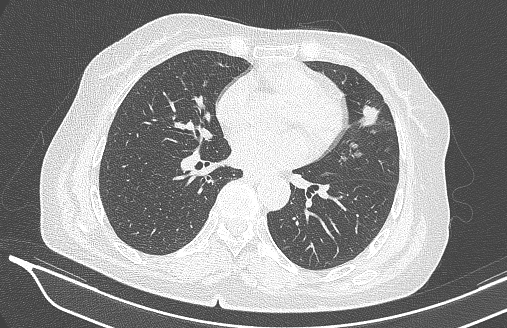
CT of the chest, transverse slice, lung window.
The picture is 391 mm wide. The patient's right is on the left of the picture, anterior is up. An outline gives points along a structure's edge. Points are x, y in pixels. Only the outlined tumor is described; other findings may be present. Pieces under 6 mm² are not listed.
Description: A solid nodule is seen in the left lung, surrounded by aerated lung; it measures about 21 x 16 mm here. Its outline runs through 366,105 372,108 375,106 379,110 380,113 376,117 377,121 374,124 369,127 365,126 363,128 359,126 360,124 359,121 363,113 362,108.
Summary: Concerning for primary lung cancer.